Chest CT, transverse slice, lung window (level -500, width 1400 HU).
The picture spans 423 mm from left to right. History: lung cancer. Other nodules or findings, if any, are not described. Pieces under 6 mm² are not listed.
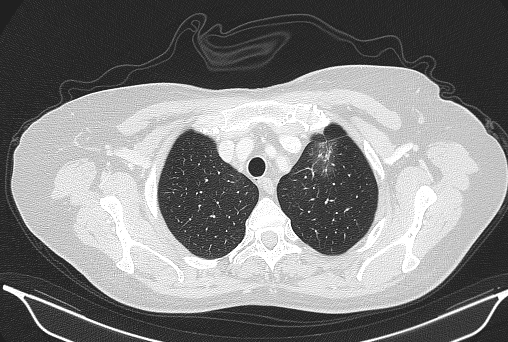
There is a mass within the upper left lung, with aerated lung around it, anteriorly, measuring about 3.6 x 2.4 cm on this slice. This is the known lung cancer.